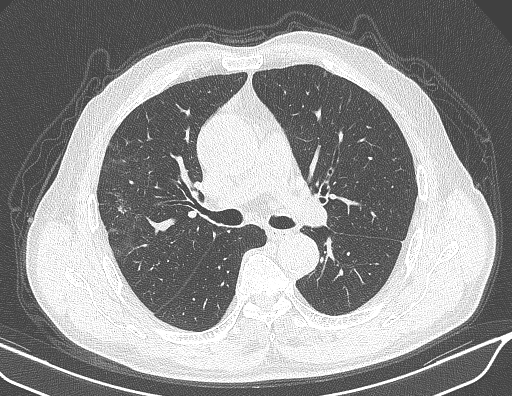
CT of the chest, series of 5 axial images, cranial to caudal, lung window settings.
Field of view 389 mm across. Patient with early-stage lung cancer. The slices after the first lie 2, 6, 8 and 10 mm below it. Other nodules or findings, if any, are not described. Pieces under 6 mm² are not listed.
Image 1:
This slice shows a lesion in the mid right lung, surrounded by aerated lung, about 18 x 15 mm. This slice lies near the upper end of the tumor.
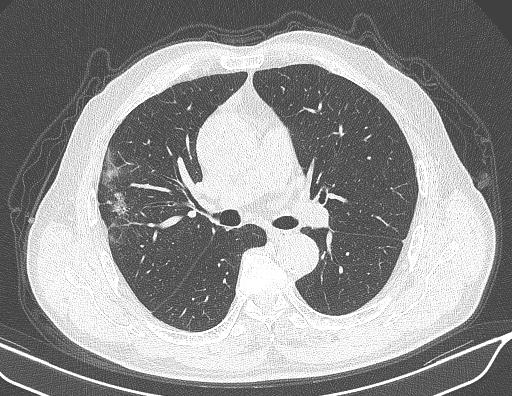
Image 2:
At this level it is about 2.5 x 2.2 cm.
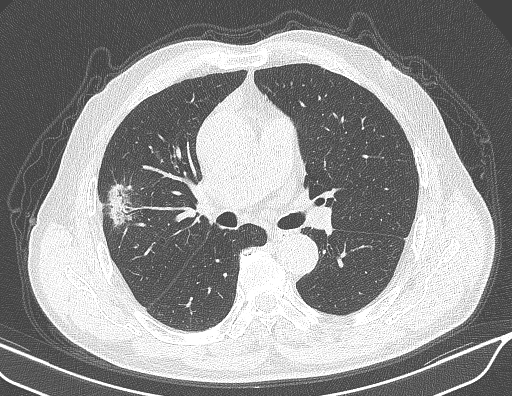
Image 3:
The mass measures about 36 x 27 mm here.
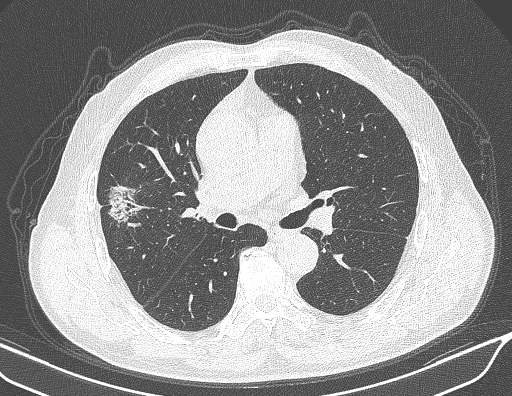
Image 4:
It measures about 3.7 x 2.9 cm on this slice.
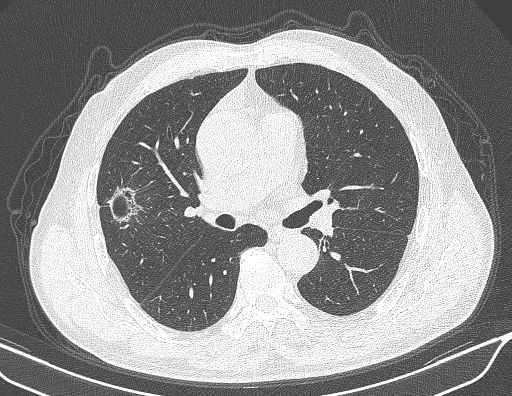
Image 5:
It measures about 35 by 29 mm on this slice.
IMPRESSION: Mass measuring 3.7 x 2.9 cm on its widest slice and 17 mm from top to bottom, volume about 6.3 mL. In keeping with the known early-stage lung cancer.